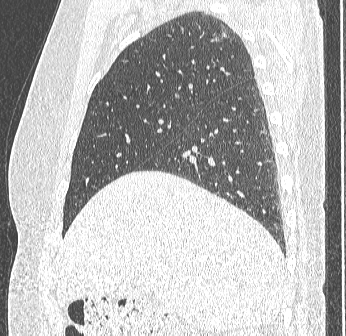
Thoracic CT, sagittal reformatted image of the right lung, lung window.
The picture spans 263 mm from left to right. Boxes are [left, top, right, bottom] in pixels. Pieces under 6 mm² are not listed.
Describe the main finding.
This plane shows a nodule in the upper right lung, surrounded by aerated lung, toward the back, about 12 x 8 mm. Primary lung cancer should be considered.
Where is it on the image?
Location on the image: [215, 29, 226, 41].